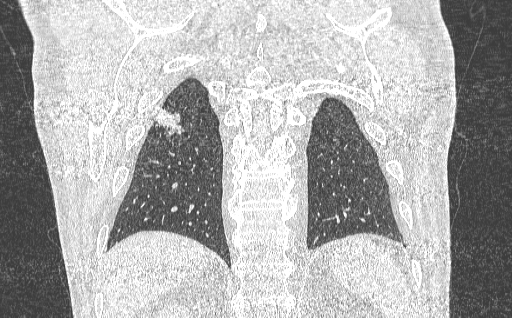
Thoracic CT, coronal reformatted image, lung window (level -600, width 1600 HU).
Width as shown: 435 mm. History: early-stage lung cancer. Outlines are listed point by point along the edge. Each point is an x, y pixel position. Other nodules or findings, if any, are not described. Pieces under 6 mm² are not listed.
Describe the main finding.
This plane shows a solid lesion within the mid right lung, about 28 by 21 mm. In keeping with the known early-stage lung cancer.
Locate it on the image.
Outline: (164, 111) (167, 112) (173, 111) (176, 112) (177, 114) (179, 114) (179, 118) (181, 120) (180, 125) (182, 127) (182, 133) (177, 138) (173, 137) (173, 135) (169, 131) (168, 127) (163, 125) (159, 127) (156, 123) (158, 112).